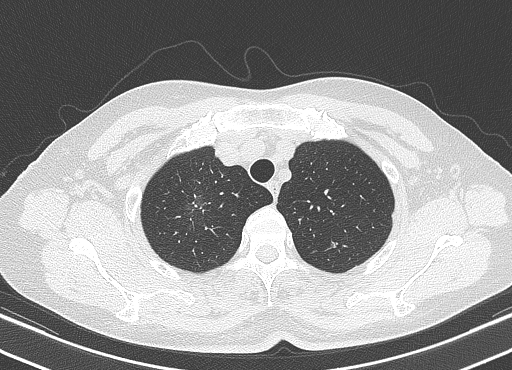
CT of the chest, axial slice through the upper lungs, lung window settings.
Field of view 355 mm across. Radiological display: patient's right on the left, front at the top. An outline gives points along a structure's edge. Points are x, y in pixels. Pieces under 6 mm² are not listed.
Findings: Nodule in the upper right lung, surrounded by aerated lung, about 1.4 x 1.2 cm in this plane. This slice lies near the lower end of the tumor. Its outline runs through 200,196 204,198 204,212 202,214 193,211 191,212 189,208 195,204 193,200 196,197 198,198.